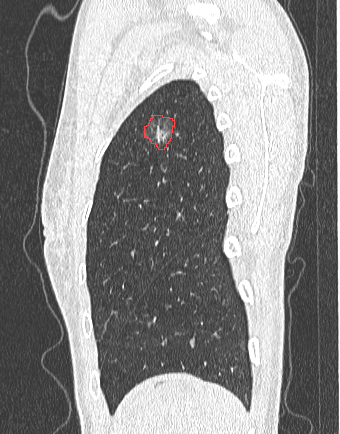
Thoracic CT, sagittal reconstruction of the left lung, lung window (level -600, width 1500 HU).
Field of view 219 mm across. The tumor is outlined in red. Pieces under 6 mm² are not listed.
FINDINGS: There is a nodule within the left lung, with aerated lung around it, measuring about 22 by 21 mm on this plane.
IMPRESSION: Suspicious for primary lung cancer.